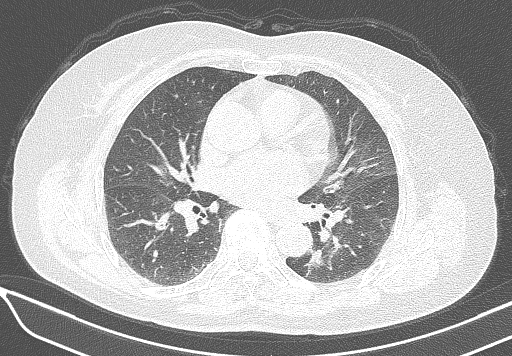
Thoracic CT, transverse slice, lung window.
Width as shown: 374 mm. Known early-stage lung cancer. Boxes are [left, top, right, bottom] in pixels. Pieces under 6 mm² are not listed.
Findings: A solid nodule is seen within the left lung, with aerated lung around it, toward the back; it measures about 15 by 11 mm here. Location on the image: [308, 249, 323, 268].
IMPRESSION: This is the known early-stage lung cancer.